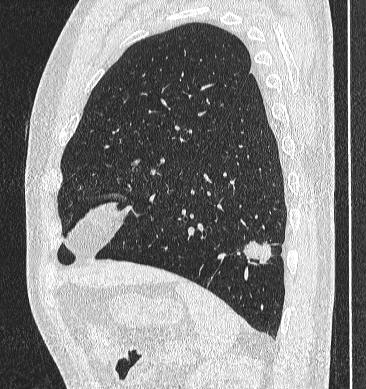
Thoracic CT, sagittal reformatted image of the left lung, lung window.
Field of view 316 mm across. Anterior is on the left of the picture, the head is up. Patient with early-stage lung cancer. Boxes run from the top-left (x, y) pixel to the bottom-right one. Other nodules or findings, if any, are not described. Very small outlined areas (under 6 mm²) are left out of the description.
There is a lesion in the lower left lung, surrounded by aerated lung, toward the back, measuring about 2.6 x 2.1 cm on this plane. Position: (242, 239) to (270, 264). This is the known early-stage lung cancer.